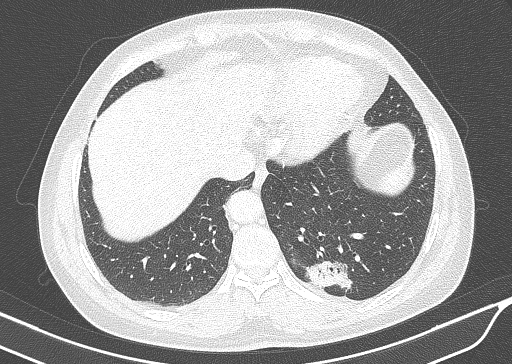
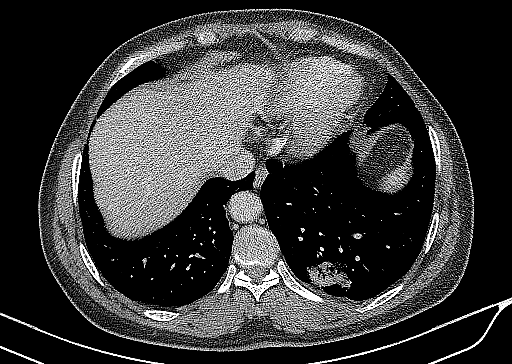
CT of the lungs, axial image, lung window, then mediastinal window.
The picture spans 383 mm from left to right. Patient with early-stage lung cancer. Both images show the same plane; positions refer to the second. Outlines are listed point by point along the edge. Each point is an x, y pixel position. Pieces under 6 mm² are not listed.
{"findings": "A mass is seen in the lower left lung, surrounded by aerated lung, posteriorly; it measures about 3.8 x 2.4 cm here.", "position": "Its edge follows 326,261 344,262 348,268 347,275 352,278 351,279 354,282 353,285 351,287 344,288 340,284 333,283 326,287 321,287 316,283 315,284 312,283 307,273 308,266 314,263 317,264 321,262 323,263.", "impression": "This is the known early-stage lung cancer."}